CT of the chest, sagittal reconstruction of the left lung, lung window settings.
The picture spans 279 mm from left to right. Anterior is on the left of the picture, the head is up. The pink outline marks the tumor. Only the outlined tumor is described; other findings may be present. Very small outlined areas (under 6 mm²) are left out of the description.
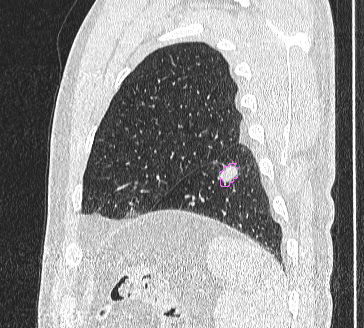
{"findings": "There is a solid nodule within the lower left lung, with aerated lung around it, posteriorly, measuring about 19 x 13 mm on this plane.", "impression": "Suspicious for primary lung cancer."}